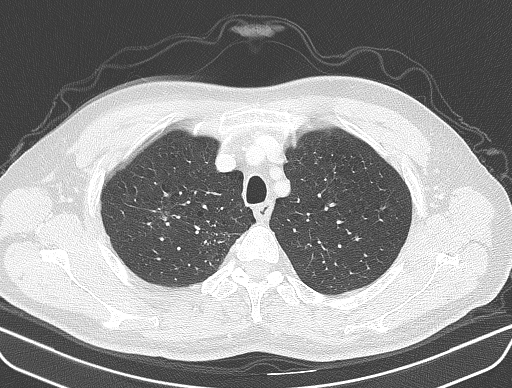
Chest CT, axial slice through the upper lungs, lung window (level -600, width 1500 HU).
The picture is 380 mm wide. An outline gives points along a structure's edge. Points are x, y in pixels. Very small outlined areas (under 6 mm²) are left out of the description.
FINDINGS: There is a lesion in the upper right lung, surrounded by aerated lung, measuring about 17 x 9 mm on this slice. This slice lies near the lower end of the tumor. Outline: (162, 197) (162, 208) (167, 209) (170, 213) (169, 216) (165, 219) (162, 218) (159, 214) (162, 209) (161, 205).